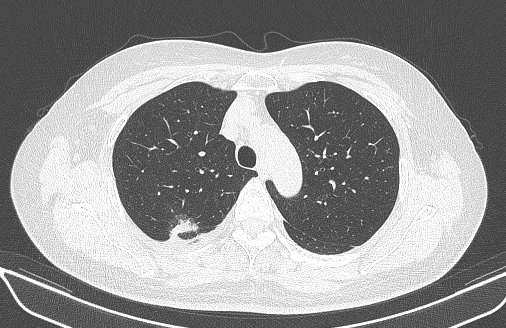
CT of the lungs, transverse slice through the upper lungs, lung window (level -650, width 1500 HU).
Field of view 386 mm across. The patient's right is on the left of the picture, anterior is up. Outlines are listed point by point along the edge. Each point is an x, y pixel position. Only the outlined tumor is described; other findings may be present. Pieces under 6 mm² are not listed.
- Findings: This slice shows a solid lesion in the upper right lung, posteriorly, about 2.6 x 2.1 cm.
- Position: Its outline runs through (181, 215) (184, 217) (184, 220) (189, 219) (196, 224) (200, 224) (200, 231) (195, 232) (195, 234) (190, 236) (187, 240) (185, 239) (182, 242) (178, 242) (175, 238) (172, 240) (170, 237) (174, 234) (172, 233) (172, 229) (174, 228) (172, 225) (172, 220).
- Impression: Primary lung cancer should be considered.